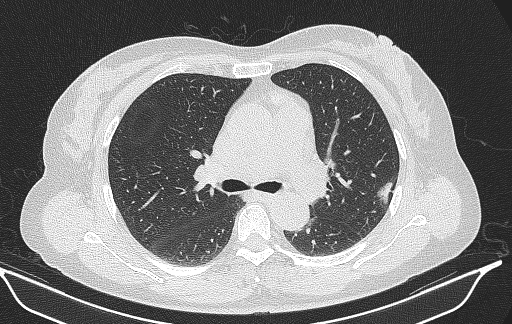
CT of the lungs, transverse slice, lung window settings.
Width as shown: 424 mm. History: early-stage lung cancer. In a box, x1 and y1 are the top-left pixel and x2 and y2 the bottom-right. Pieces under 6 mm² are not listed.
On this image: There is a solid nodule in the left lung, measuring about 20 x 14 mm on this slice. Position: x1=378 y1=183 x2=393 y2=205.
IMPRESSION: In keeping with the known early-stage lung cancer.